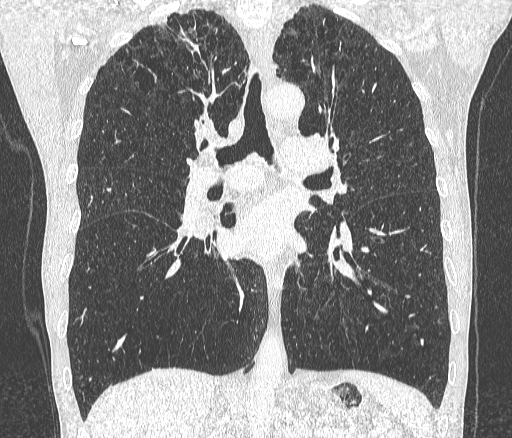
Thoracic CT, coronal reformatted image, lung window settings.
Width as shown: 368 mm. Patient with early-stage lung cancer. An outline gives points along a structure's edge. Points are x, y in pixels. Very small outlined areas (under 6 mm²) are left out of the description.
Findings: Nodule within the upper right lung, with aerated lung around it, about 14 x 7 mm in this plane. This plane passes near the tumor's edge. Outline: 192,40 197,40 198,48 202,50 201,56 198,55 196,49 192,48 191,46.